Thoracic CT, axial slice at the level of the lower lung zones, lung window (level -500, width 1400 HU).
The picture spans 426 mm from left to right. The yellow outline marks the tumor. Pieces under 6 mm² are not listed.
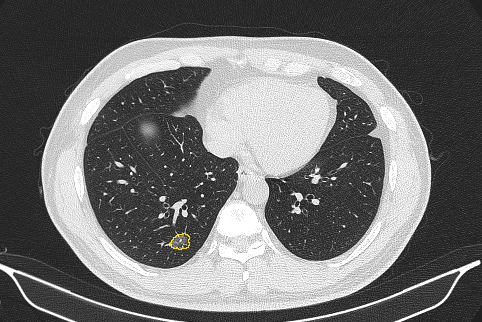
Description: Nodule within the lower right lung, with aerated lung around it, posteriorly, about 17 x 13 mm in this plane.
Summary: Suspicious for primary lung cancer.